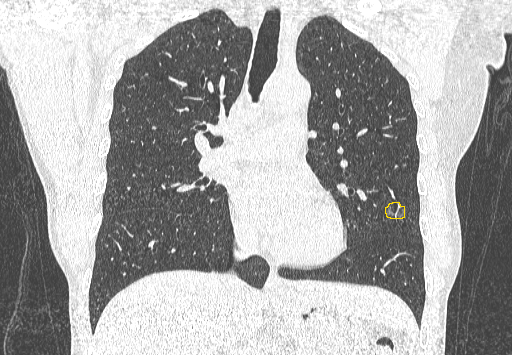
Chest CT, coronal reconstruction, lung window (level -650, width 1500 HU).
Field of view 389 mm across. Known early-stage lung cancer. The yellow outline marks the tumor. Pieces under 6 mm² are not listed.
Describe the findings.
A nodule is seen within the lower left lung, with aerated lung around it; it measures about 1.5 x 1.3 cm here. This is the known early-stage lung cancer.